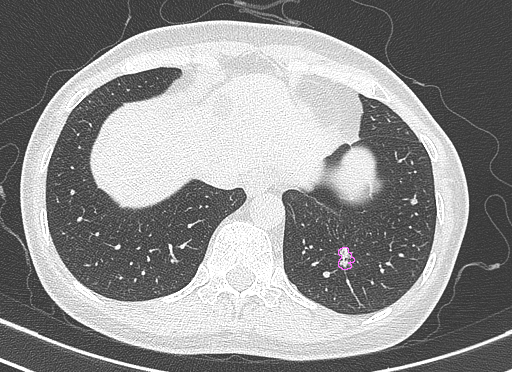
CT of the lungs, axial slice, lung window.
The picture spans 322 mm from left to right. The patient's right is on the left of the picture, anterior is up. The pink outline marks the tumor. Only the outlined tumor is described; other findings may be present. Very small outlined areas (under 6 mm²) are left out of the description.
Findings: A solid nodule is seen in the lower left lung, surrounded by aerated lung, toward the back; it measures about 1.3 x 1.0 cm here.
IMPRESSION: Concerning for primary lung cancer.